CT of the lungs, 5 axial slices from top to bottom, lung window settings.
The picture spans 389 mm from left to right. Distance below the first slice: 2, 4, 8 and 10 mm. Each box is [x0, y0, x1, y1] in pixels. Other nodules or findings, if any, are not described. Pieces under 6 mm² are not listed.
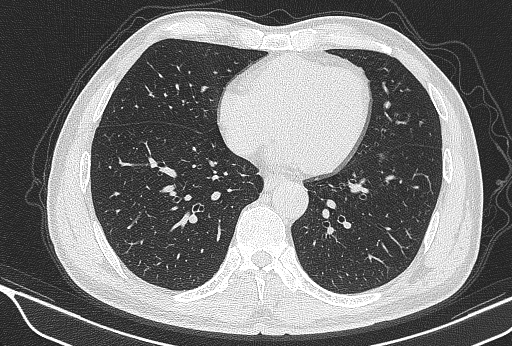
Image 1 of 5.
A nodule is seen in the lower left lung, surrounded by aerated lung; it measures about 11 x 7 mm here. Location on the image: [378, 153, 391, 161].
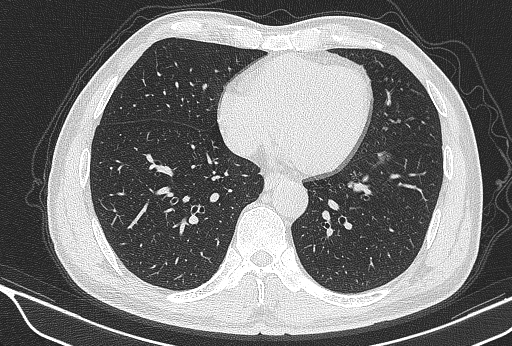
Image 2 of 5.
The nodule measures about 14 x 12 mm here. It lies within [374, 152, 392, 166].
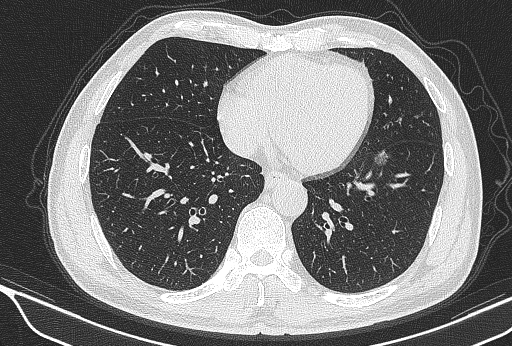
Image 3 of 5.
The nodule measures about 14 x 13 mm here. Location on the image: [373, 151, 391, 167].
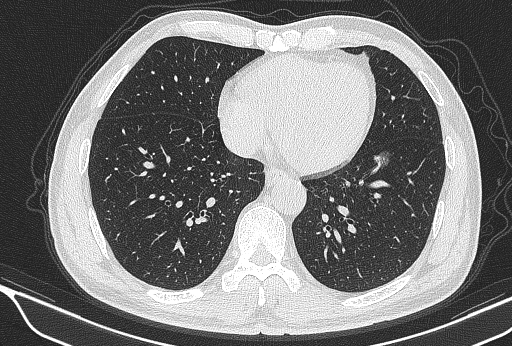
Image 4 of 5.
It measures about 13 x 12 mm on this slice. Position: [374, 151, 389, 167].
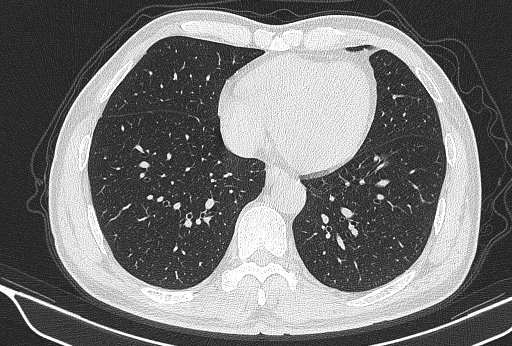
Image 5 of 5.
The nodule measures about 13 by 12 mm here. It lies within [373, 152, 387, 168].
Impression: Nodule measuring 14 by 13 mm on its widest slice and 13 mm from top to bottom, volume about 1.2 mL. Concerning for primary lung cancer.